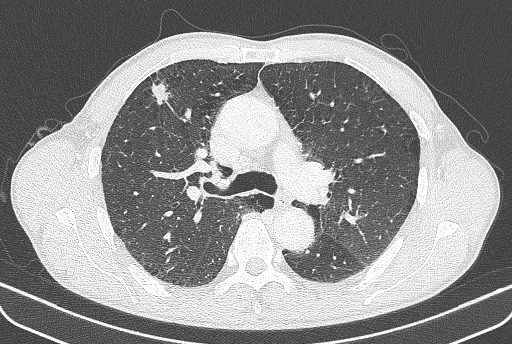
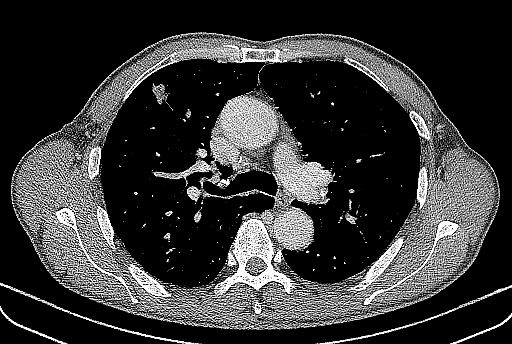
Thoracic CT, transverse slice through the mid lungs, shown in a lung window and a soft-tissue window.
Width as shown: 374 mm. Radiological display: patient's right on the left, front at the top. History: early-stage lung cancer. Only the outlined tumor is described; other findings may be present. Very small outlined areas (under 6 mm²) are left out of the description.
A solid nodule is seen in the mid right lung, surrounded by aerated lung, anteriorly; it measures about 17 by 14 mm here. It has a median CT number of about 20 HU. This is the known early-stage lung cancer.